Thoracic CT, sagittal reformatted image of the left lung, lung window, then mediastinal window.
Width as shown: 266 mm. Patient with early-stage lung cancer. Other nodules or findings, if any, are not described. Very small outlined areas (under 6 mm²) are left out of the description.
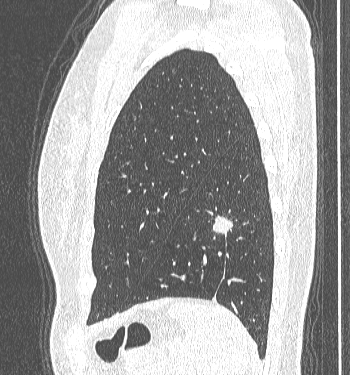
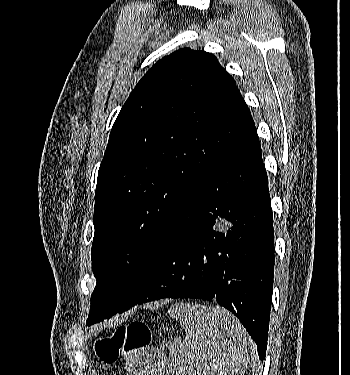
This plane shows a solid nodule within the left lung, with aerated lung around it, toward the back, about 18 x 16 mm. This is the known early-stage lung cancer.